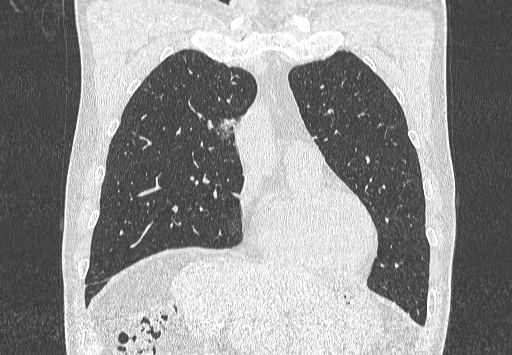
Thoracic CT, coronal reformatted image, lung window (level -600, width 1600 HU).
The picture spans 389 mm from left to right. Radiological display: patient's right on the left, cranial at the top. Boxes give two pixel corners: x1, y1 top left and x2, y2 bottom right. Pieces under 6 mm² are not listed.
Description: A nodule is seen in the mid right lung; it measures about 20 by 18 mm here. It lies within x1=216 y1=117 x2=236 y2=141.
Conclusion: Suspicious for primary lung cancer.